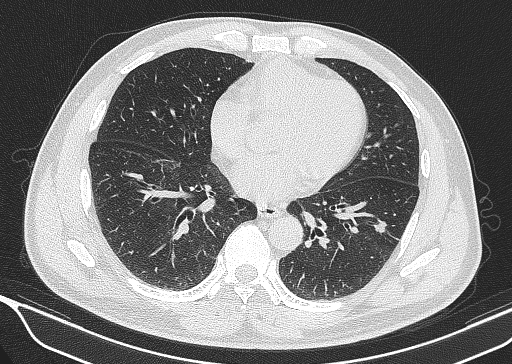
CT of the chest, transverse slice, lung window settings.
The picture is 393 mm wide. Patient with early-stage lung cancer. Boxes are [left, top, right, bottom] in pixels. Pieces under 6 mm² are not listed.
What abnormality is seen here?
There is a nodule in the lower left lung, surrounded by aerated lung, toward the back, measuring about 14 x 10 mm on this slice. This is the known early-stage lung cancer.
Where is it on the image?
Its bounding box is [372, 219, 388, 232].